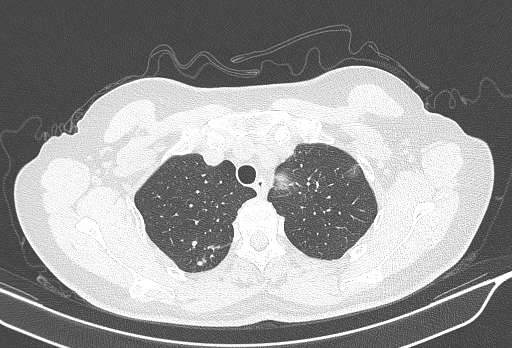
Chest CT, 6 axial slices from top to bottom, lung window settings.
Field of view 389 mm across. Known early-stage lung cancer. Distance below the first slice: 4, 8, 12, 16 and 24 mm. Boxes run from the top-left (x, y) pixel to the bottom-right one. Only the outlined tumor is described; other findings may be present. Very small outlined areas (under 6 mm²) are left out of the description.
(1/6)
This slice shows a nodule within the upper left lung, anteriorly, about 11 x 10 mm. The tumor is larger on the slices below. Position: (347, 165) to (360, 176).
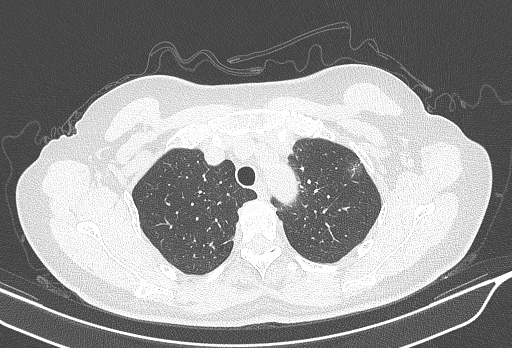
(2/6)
The nodule measures about 13 x 12 mm here. It lies within (347, 162) to (362, 176).
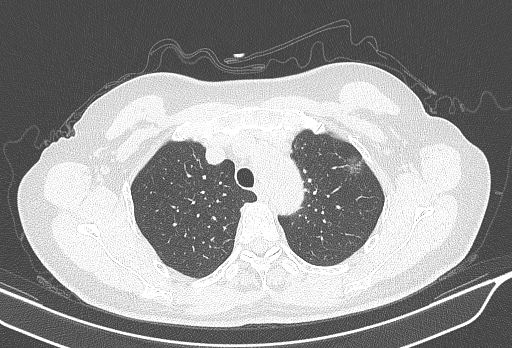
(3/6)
This slice shows a nodule in the upper left lung, anteriorly, about 17 x 15 mm.
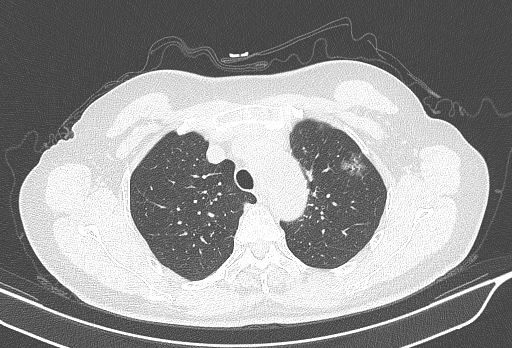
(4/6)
This slice shows a nodule in the upper left lung, surrounded by aerated lung, toward the front, about 21 by 20 mm.
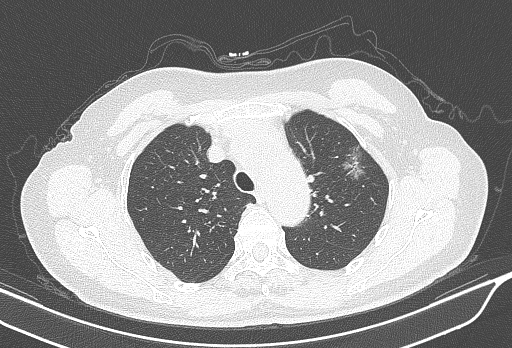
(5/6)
It measures about 25 x 19 mm on this slice.
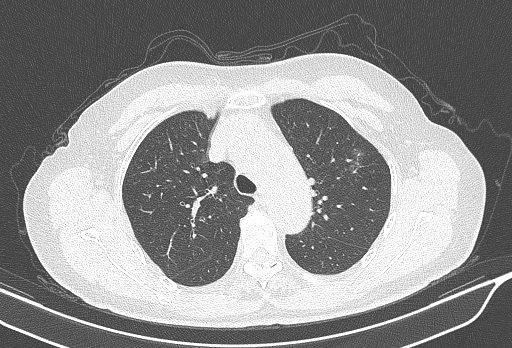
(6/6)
A nodule is seen within the left lung, with aerated lung around it; it measures about 20 by 14 mm here.
Conclusion: Nodule measuring 25 x 19 mm on its widest slice and 31 mm from top to bottom, volume about 5.2 mL. This is the known early-stage lung cancer.